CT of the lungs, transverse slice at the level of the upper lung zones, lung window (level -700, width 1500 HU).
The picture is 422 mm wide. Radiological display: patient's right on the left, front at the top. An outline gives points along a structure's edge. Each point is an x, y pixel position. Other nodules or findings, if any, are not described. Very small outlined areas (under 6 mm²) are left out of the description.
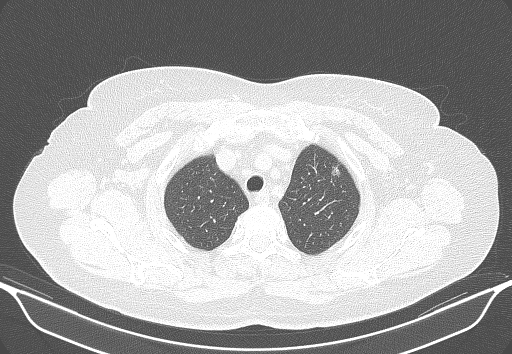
- Findings: There is a nodule within the upper left lung, with aerated lung around it, toward the front, measuring about 1.4 x 1.2 cm on this slice.
- Position: Its outline runs through 333,164 338,166 339,173 342,174 342,177 334,179 331,178 330,175 332,172 330,167.
- Impression: Concerning for primary lung cancer.